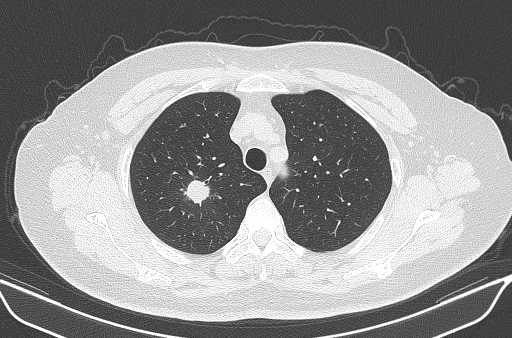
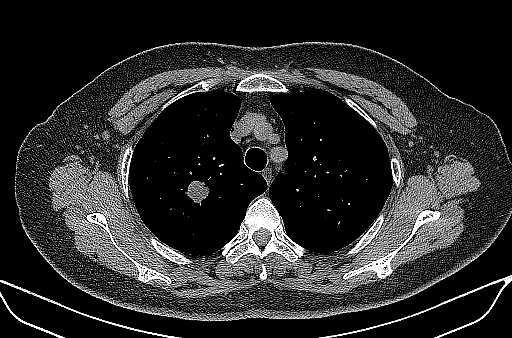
CT of the lungs, axial slice through the upper lungs, lung window, then mediastinal window.
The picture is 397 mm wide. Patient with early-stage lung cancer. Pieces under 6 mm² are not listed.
{"findings": "A solid nodule is seen within the upper right lung, with aerated lung around it; it measures about 21 x 19 mm here.", "appearance": "It has a median density of about 15 HU.", "impression": "This is the known early-stage lung cancer."}